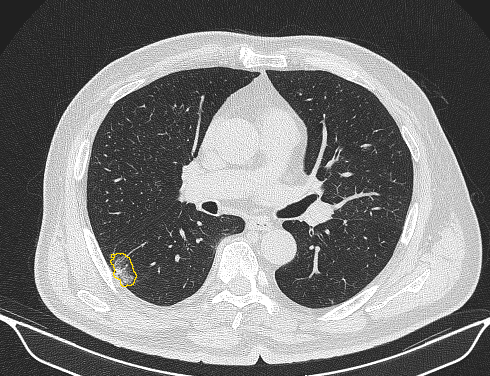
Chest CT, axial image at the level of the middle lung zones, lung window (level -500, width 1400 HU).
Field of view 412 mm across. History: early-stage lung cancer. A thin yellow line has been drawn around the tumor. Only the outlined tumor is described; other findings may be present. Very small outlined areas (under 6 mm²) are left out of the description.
Description: This slice shows a lesion within the mid right lung, toward the back, about 28 by 18 mm.
Summary: This is the known early-stage lung cancer.